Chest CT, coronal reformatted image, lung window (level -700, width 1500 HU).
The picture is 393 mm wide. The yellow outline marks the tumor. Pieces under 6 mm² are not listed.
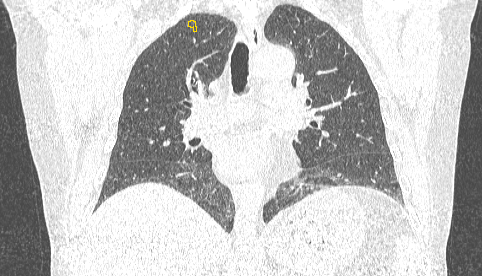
{"findings": "There is a nodule within the upper right lung, with aerated lung around it, measuring about 9 by 6 mm on this plane. This plane passes near the tumor's edge."}